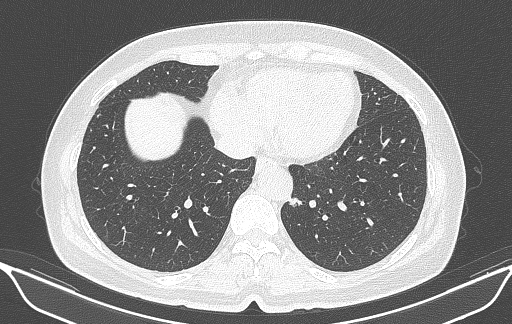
Chest CT, 5 axial slices from top to bottom, lung window (level -650, width 1500 HU).
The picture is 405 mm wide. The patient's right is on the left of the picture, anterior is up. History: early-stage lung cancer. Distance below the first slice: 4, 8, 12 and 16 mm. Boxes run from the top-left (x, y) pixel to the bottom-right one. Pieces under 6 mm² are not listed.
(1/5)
Solid nodule in the lower left lung, about 12 by 9 mm in this plane. Its bounding box is (290, 196) to (303, 206).
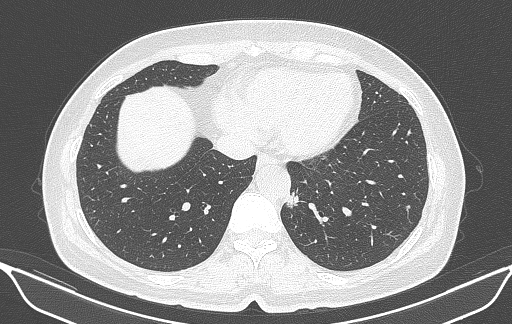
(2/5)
At this level it is about 1.5 x 1.3 cm. Location on the image: (285, 192) to (299, 208).
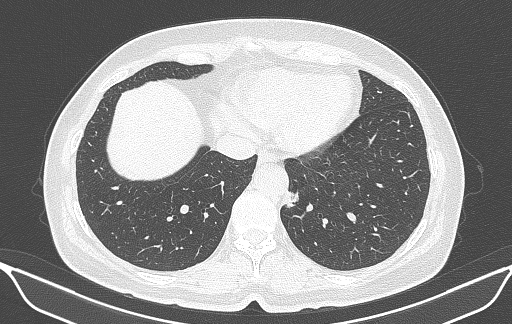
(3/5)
The solid nodule measures about 1.5 x 1.3 cm here. Location on the image: (283, 192) to (299, 208).
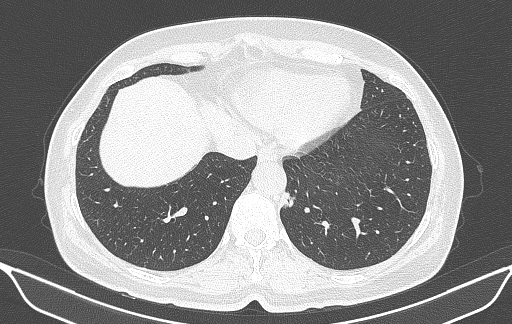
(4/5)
The solid nodule measures about 1.4 x 1.2 cm here. Location on the image: (281, 193) to (297, 207).
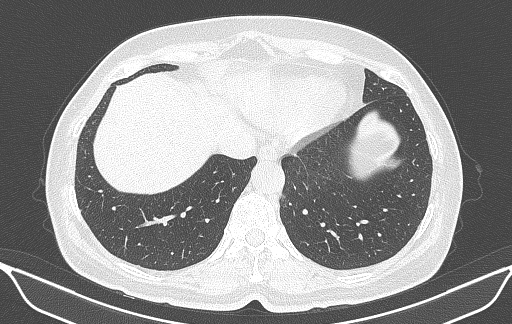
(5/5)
This slice shows a nodule within the lower left lung, about 5 x 5 mm. The tumor is larger on the slices above. Position: (286, 200) to (291, 205).
Impression: The solid nodule measures 1.5 x 1.3 cm at its widest and spans 22 mm craniocaudally. In keeping with the known early-stage lung cancer.